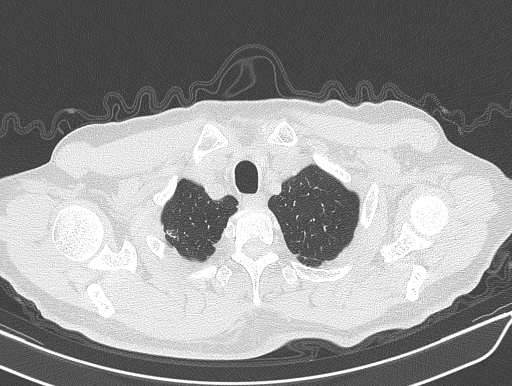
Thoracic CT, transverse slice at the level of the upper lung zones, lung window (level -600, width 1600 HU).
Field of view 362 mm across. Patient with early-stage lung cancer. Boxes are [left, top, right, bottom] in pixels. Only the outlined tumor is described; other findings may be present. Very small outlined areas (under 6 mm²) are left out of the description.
FINDINGS: There is a nodule within the upper right lung, measuring about 5 x 4 mm on this slice. The tumor is larger on the slices below. Position: [167, 231, 173, 236].